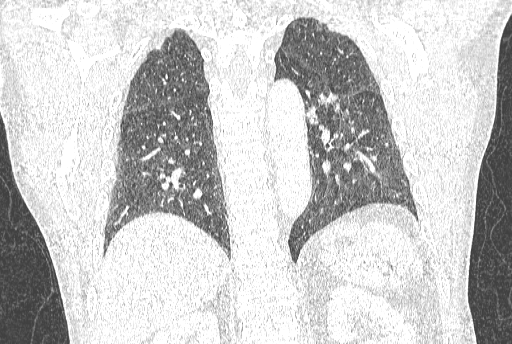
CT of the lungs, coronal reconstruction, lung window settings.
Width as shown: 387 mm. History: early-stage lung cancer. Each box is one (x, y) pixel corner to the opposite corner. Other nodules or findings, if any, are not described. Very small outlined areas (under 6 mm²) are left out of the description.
{"findings": "A lesion is seen within the mid left lung, with aerated lung around it; it measures about 12 x 9 mm here. Only the margin of the tumor lies in this plane.", "position": "(323, 91) to (336, 101)."}